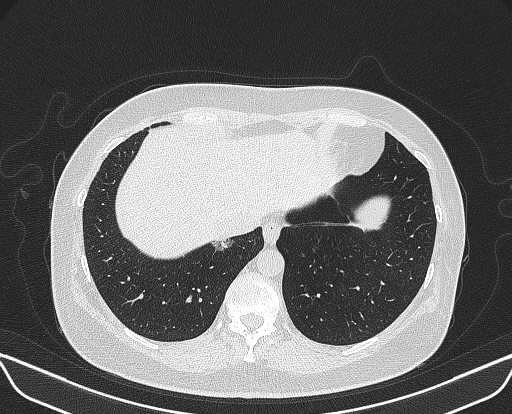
CT of the chest, axial image through the lower lungs, lung window (level -500, width 1400 HU).
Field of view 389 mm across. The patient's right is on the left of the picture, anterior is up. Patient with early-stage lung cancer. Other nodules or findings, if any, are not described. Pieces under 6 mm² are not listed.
FINDINGS: There is a nodule within the lower right lung, measuring about 1.8 x 1.0 cm on this slice.
Conclusion: This is the known early-stage lung cancer.